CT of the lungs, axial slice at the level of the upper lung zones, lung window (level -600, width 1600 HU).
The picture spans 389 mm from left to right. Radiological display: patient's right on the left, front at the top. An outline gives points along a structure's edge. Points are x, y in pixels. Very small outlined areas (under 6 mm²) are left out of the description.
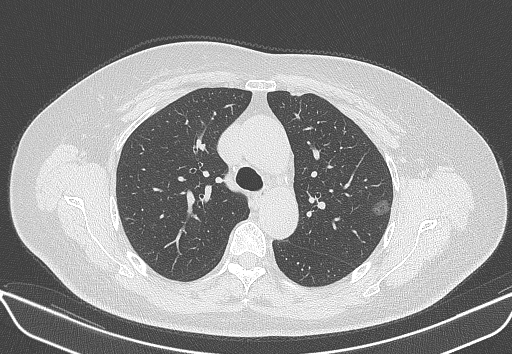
- Findings: This slice shows a nodule within the upper left lung, about 14 x 13 mm.
- Position: Its outline runs through (382, 199) (387, 201) (389, 210) (386, 213) (378, 215) (374, 211) (373, 206) (376, 202).
- Impression: Concerning for primary lung cancer.